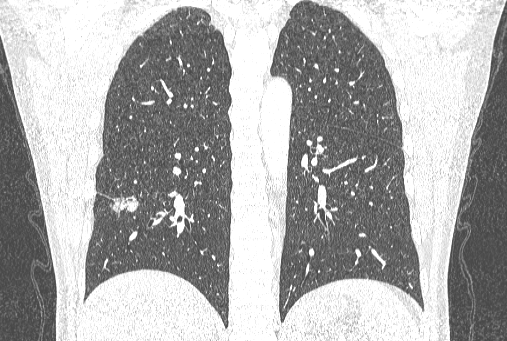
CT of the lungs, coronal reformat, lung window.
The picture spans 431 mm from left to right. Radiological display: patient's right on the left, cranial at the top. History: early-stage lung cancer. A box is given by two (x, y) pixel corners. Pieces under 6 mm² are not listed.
On this image: A solid nodule is seen within the lower right lung, with aerated lung around it; it measures about 2.5 x 1.9 cm here. Location on the image: (112, 195)-(138, 213).
Conclusion: This is the known early-stage lung cancer.